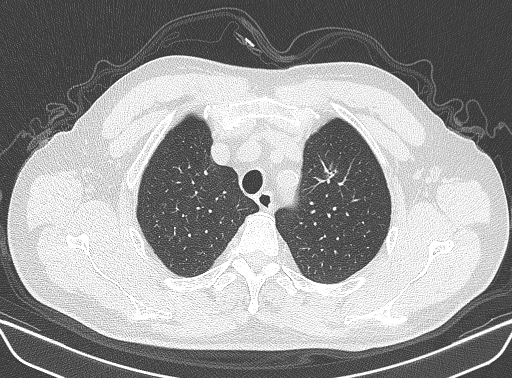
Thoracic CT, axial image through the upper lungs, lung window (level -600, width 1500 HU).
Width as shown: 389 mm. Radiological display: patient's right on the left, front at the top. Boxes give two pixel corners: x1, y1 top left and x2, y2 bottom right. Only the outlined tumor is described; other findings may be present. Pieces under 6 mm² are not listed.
{"findings": "There is a nodule within the upper left lung, with aerated lung around it, measuring about 17 x 12 mm on this slice.", "position": "x1=323 y1=162 x2=338 y2=181.", "impression": "Concerning for primary lung cancer."}